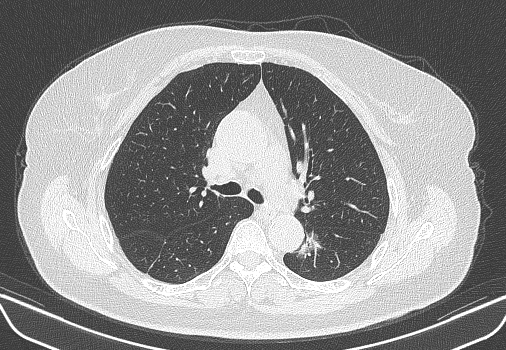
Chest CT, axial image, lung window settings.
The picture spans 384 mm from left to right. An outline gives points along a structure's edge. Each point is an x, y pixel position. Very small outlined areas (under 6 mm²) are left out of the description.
FINDINGS: Solid nodule in the left lung, toward the back, about 22 by 15 mm in this plane. Its outline runs through (311, 232) (317, 237) (316, 241) (320, 244) (320, 248) (315, 249) (314, 247) (306, 254) (306, 257) (302, 258) (300, 254) (298, 255) (300, 254) (299, 249) (302, 246) (302, 242) (307, 239) (306, 235).
Conclusion: Suspicious for primary lung cancer.